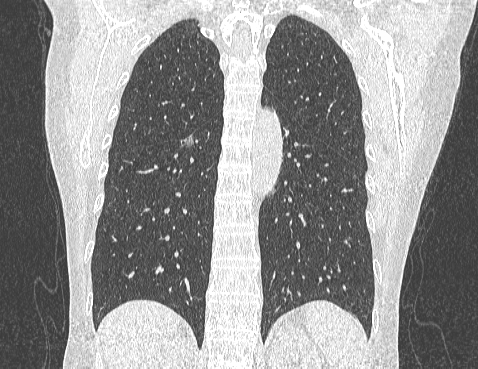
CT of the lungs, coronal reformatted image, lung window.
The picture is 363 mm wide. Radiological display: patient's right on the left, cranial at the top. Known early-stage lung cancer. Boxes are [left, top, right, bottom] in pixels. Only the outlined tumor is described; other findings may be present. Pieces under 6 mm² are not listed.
Description: Two separate areas of tumor are outlined on this plane. The tumor lies in the mid right lung, surrounded by aerated lung. Part 1 measures about 10 x 7 mm. Part 2 measures about 7 x 3 mm. Part 1. Location on the image: [186, 140, 197, 146]. Part 2. Location on the image: [180, 140, 182, 148].
Summary: In keeping with the known early-stage lung cancer.